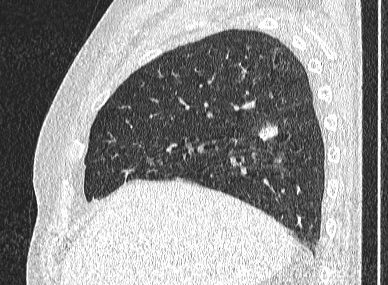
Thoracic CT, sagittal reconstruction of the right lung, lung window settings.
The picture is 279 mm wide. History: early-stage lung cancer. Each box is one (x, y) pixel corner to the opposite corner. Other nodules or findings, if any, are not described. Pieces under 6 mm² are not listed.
Findings: Solid nodule in the mid right lung, surrounded by aerated lung, toward the back, about 1.6 x 1.3 cm in this plane. Its bounding box is (260, 122) to (278, 141).
IMPRESSION: This is the known early-stage lung cancer.